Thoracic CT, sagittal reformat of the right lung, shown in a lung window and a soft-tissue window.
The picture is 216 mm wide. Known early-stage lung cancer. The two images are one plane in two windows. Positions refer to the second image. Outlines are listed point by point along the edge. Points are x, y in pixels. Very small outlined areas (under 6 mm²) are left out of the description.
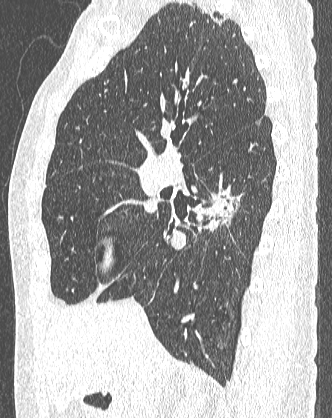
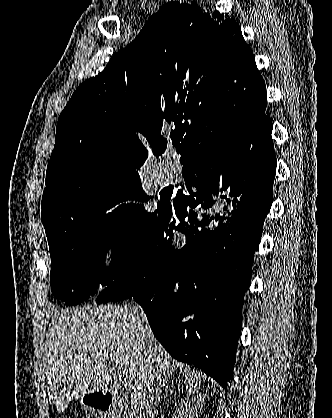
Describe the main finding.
This plane shows a mass in the mid right lung, toward the back, about 3.2 x 2.4 cm. This is the known early-stage lung cancer.
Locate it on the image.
Its edge follows 218,188 230,189 233,196 237,198 237,216 235,216 234,219 230,221 223,231 207,231 206,226 209,217 203,216 203,214 206,213 203,205 204,203 211,203 208,199 208,195 212,189.